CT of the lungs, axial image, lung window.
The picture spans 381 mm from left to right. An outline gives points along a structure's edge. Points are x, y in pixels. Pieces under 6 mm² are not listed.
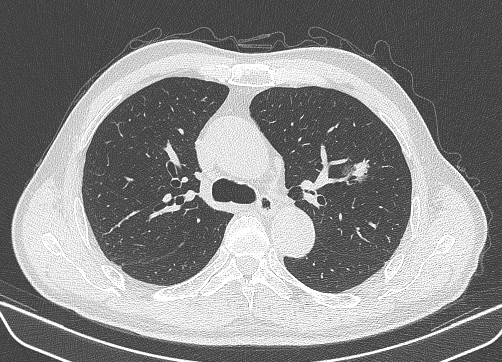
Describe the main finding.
There is a nodule within the left lung, with aerated lung around it, measuring about 21 by 18 mm on this slice. Primary lung cancer should be considered.
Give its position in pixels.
Its edge follows 355,163 365,163 369,167 366,171 368,176 363,179 362,184 359,184 355,180 351,180 348,177 346,177 343,173 343,169 345,167 347,166 351,167.